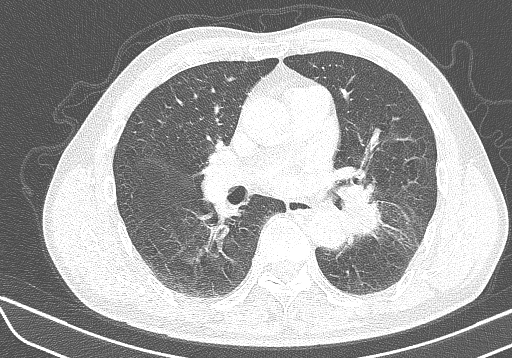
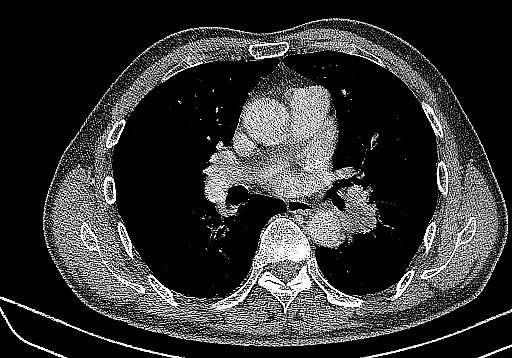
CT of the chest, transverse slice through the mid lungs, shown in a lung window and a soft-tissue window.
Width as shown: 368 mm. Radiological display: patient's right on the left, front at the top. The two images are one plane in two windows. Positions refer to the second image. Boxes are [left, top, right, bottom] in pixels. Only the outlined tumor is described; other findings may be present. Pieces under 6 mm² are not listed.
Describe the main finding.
This slice shows a solid mass within the mid left lung, about 33 x 29 mm. Primary lung cancer should be considered.
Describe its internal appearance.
It has a median attenuation of about 30 HU.
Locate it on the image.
Location on the image: [339, 198, 380, 241].